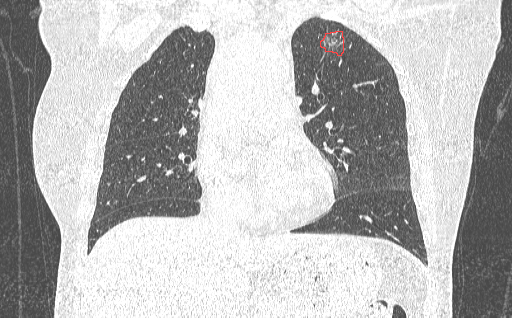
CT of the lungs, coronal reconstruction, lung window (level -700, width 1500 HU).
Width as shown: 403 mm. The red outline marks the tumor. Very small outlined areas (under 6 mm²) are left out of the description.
{"findings": "A nodule is seen in the upper left lung, surrounded by aerated lung; it measures about 20 by 20 mm here.", "impression": "Suspicious for primary lung cancer."}